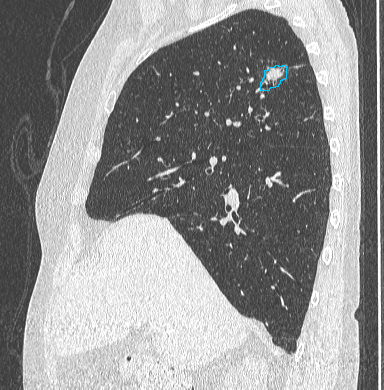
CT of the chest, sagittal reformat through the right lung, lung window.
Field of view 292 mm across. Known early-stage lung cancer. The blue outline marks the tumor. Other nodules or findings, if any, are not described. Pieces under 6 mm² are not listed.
This plane shows a solid nodule in the upper right lung, surrounded by aerated lung, toward the back, about 26 by 15 mm. In keeping with the known early-stage lung cancer.